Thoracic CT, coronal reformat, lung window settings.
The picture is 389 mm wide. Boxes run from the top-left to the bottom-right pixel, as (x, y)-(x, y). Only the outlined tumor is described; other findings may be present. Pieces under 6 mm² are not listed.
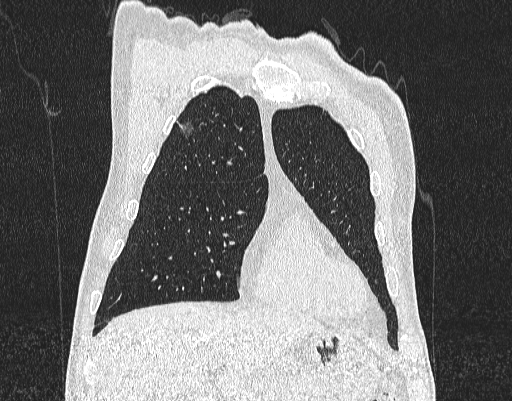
Description: This plane shows a pure ground-glass nodule within the right lung, about 18 by 13 mm. It lies within (176, 120)-(195, 137).
IMPRESSION: Primary lung cancer should be considered.